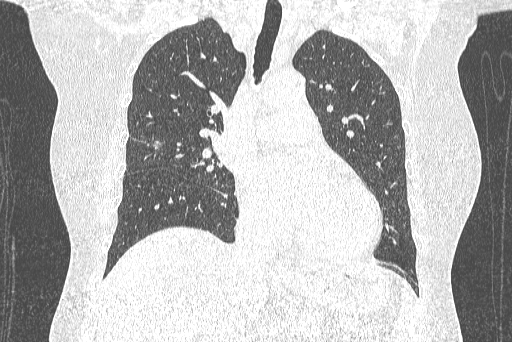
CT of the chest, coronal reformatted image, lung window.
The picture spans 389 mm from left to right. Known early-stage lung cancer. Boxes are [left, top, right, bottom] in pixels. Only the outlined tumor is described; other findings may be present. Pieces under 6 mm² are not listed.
A nodule is seen in the mid right lung, surrounded by aerated lung; it measures about 9 x 6 mm here. Only the margin of the tumor lies in this plane. Location on the image: [153, 141, 162, 149].